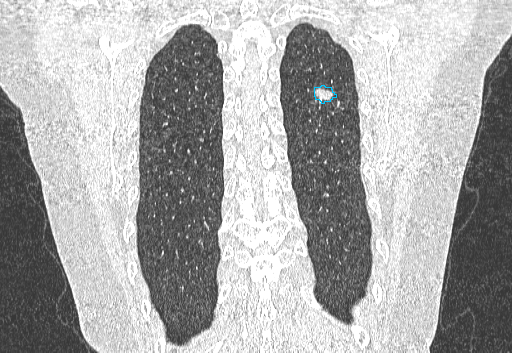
CT of the chest, coronal reconstruction, lung window.
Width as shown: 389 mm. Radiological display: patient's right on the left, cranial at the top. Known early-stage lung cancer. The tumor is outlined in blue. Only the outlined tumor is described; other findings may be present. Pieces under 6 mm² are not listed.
A nodule is seen within the upper left lung, with aerated lung around it; it measures about 17 by 13 mm here. This is the known early-stage lung cancer.